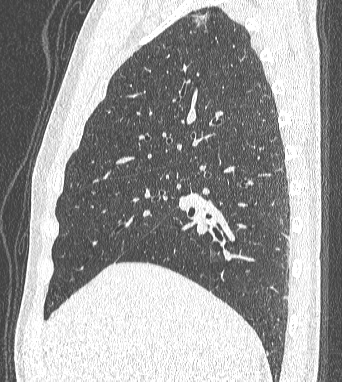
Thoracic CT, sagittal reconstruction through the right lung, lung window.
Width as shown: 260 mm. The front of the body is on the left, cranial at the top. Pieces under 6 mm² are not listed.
This plane shows a nodule within the upper right lung, about 1.7 x 1.4 cm. Primary lung cancer should be considered.